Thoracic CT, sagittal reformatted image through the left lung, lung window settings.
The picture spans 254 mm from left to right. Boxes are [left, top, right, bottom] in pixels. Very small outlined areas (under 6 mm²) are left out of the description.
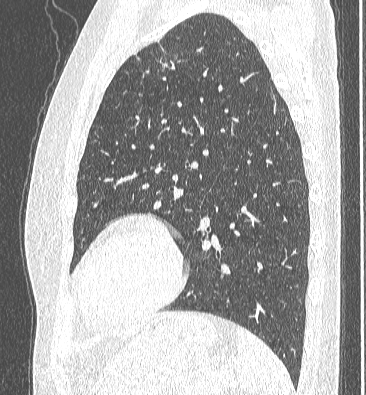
Findings: Three separate areas of tumor are outlined on this plane. The tumor lies within the upper left lung, with aerated lung around it. Part 1 measures about 5 by 5 mm. Part 2 measures about 5 by 5 mm. Part 3 measures about 4 x 4 mm. Only the margin of the tumor lies in this plane. Part 1. Position: [171, 65, 176, 71]. Part 2. Its bounding box is [162, 62, 168, 67]. Part 3. Its bounding box is [163, 75, 166, 78].